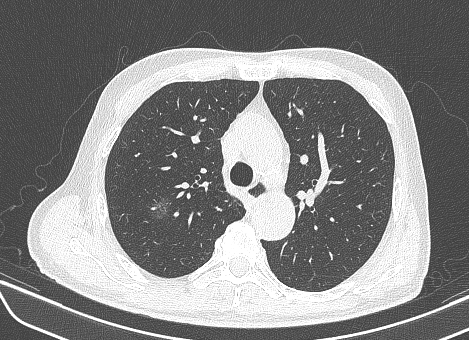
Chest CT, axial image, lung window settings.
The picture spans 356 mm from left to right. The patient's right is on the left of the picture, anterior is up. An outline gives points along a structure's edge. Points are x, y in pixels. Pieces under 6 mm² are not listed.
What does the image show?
A nodule is seen in the right lung, surrounded by aerated lung; it measures about 20 x 15 mm here. Suspicious for primary lung cancer.
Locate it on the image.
Its edge follows 165,197 167,197 170,201 172,200 174,202 174,206 166,216 158,217 150,209 154,204 157,203 156,201 158,199 161,200.